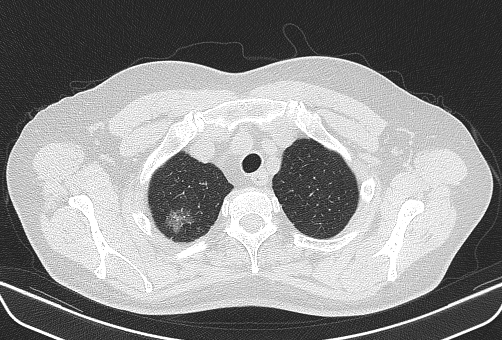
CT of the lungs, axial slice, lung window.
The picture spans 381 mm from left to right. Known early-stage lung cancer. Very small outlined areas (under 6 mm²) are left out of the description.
Findings: Nodule in the upper right lung, surrounded by aerated lung, about 22 by 20 mm in this plane.
Summary: This is the known early-stage lung cancer.